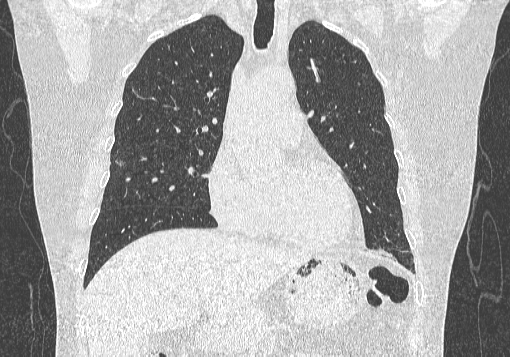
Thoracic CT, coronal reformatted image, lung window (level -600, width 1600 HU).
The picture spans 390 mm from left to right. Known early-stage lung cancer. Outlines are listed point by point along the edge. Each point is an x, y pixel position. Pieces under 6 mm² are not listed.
This plane shows a nodule within the mid right lung, with aerated lung around it, about 11 x 9 mm. Outline: 115,158 124,158 127,161 127,165 120,167 116,166. In keeping with the known early-stage lung cancer.